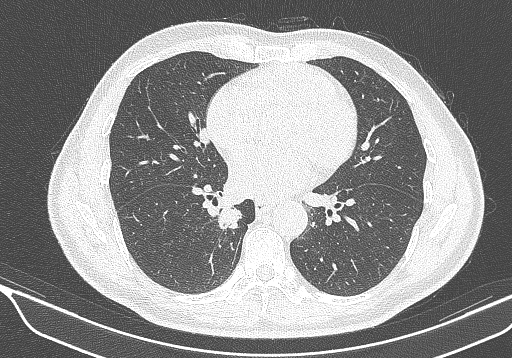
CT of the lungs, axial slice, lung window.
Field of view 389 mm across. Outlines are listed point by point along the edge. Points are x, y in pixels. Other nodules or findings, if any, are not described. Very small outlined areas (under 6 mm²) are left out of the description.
Nodule within the right lung, about 22 x 18 mm in this plane. Its outline runs through (227, 208) (235, 208) (238, 211) (240, 211) (241, 212) (240, 221) (237, 226) (234, 228) (223, 228) (220, 230) (218, 228) (219, 225) (218, 218) (221, 210). Suspicious for primary lung cancer.